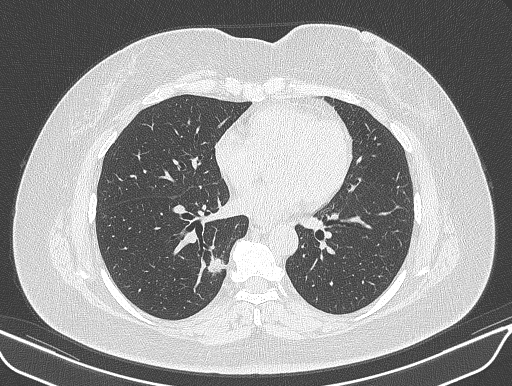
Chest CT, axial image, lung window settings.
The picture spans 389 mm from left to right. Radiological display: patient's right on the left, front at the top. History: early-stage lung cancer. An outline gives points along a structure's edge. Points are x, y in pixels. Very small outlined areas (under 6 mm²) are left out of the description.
FINDINGS: There is a solid nodule in the right lung, toward the back, measuring about 18 by 15 mm on this slice. Its outline runs through 212,254 220,254 222,256 221,260 225,264 223,270 218,274 207,273 208,266 211,260 210,256.
Summary: In keeping with the known early-stage lung cancer.